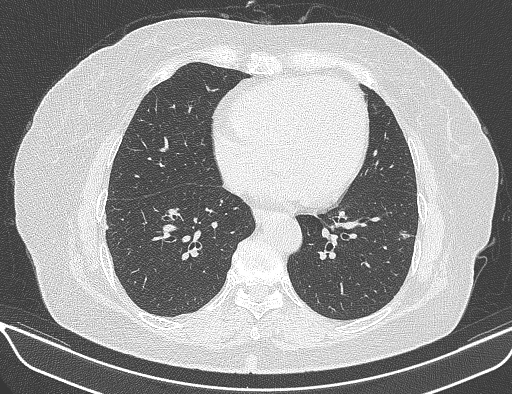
CT of the lungs, axial image, lung window.
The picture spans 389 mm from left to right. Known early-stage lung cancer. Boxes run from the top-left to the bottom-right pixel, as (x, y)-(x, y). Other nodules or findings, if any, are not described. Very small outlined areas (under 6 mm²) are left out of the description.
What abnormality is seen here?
Nodule in the lower left lung, surrounded by aerated lung, about 12 x 10 mm in this plane. In keeping with the known early-stage lung cancer.
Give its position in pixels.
Position: (398, 228)-(411, 242).